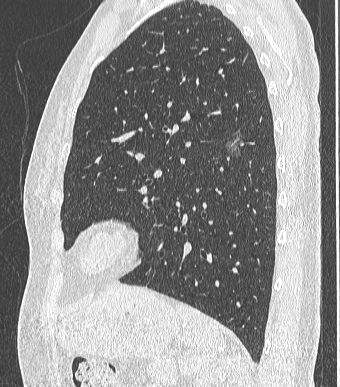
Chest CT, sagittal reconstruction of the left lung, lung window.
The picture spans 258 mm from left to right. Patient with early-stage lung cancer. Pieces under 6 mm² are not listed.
- Findings: Nodule within the mid left lung, with aerated lung around it, posteriorly, about 20 by 13 mm in this plane.
- Impression: This is the known early-stage lung cancer.